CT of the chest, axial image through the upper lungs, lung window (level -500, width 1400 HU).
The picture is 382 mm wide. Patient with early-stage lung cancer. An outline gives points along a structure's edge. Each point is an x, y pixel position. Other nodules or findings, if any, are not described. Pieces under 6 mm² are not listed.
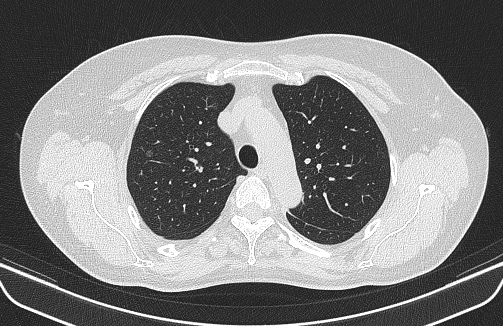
On this image: There is a nodule in the upper right lung, surrounded by aerated lung, measuring about 9 by 6 mm on this slice. The tumor is larger on the slices below. Outline: 149,150 155,154 153,157 150,155 146,156 144,154 146,151.